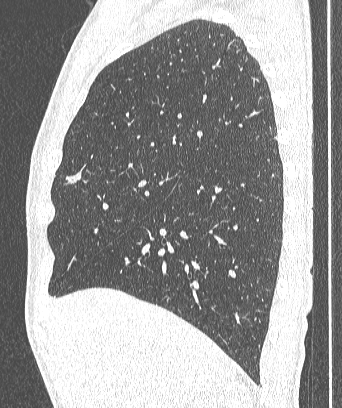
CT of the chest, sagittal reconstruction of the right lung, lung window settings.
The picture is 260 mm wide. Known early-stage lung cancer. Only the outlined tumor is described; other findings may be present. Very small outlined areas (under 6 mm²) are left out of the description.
Description: There is a nodule within the mid right lung, with aerated lung around it, toward the front, measuring about 16 x 14 mm on this plane.
Impression: In keeping with the known early-stage lung cancer.